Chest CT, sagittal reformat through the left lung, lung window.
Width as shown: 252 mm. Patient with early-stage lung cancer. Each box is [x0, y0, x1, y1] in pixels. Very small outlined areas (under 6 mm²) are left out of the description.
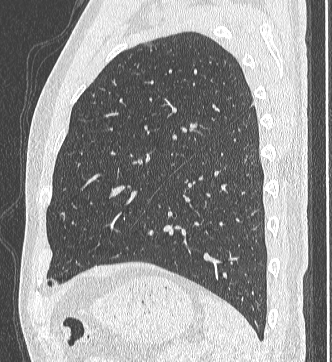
This plane shows a nodule within the upper left lung, toward the front, about 11 by 6 mm. Location on the image: [141, 41, 154, 48]. This is the known early-stage lung cancer.